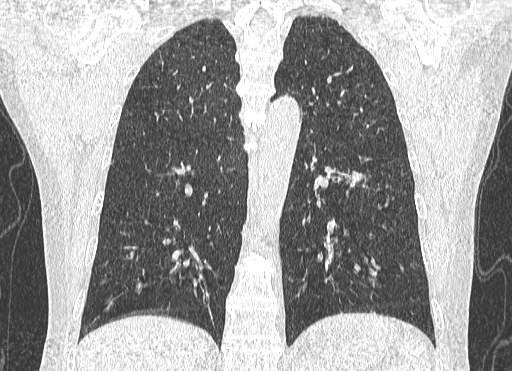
CT of the chest, coronal reformat, lung window.
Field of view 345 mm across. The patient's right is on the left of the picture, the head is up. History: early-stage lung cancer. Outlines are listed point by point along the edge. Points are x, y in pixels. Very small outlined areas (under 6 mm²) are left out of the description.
FINDINGS: A solid nodule is seen in the mid left lung, surrounded by aerated lung; it measures about 20 x 13 mm here. Its outline runs through 350,169 361,169 364,176 367,177 369,187 362,187 360,185 357,186 353,185 352,183 348,183 344,179 343,174 344,172 348,172.
Summary: In keeping with the known early-stage lung cancer.